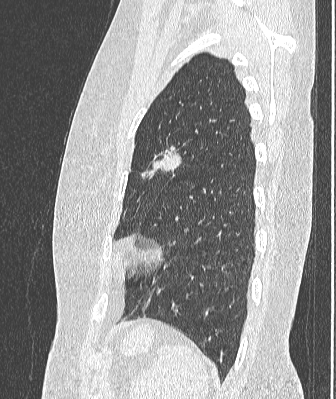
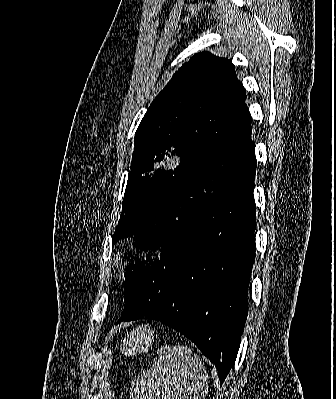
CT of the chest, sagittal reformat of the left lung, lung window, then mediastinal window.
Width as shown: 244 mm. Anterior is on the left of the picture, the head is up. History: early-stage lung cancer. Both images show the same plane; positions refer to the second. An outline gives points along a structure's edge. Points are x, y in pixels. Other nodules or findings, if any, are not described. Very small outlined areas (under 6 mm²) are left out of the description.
Description: Solid mass within the mid left lung, with aerated lung around it, about 3.5 x 1.9 cm in this plane. Outline: (169, 145) (178, 147) (182, 160) (181, 166) (178, 166) (175, 170) (171, 170) (169, 172) (155, 170) (149, 178) (143, 178) (143, 172) (146, 169) (152, 167) (153, 161) (160, 160) (160, 157) (162, 156) (162, 150) (167, 149).
Impression: This is the known early-stage lung cancer.